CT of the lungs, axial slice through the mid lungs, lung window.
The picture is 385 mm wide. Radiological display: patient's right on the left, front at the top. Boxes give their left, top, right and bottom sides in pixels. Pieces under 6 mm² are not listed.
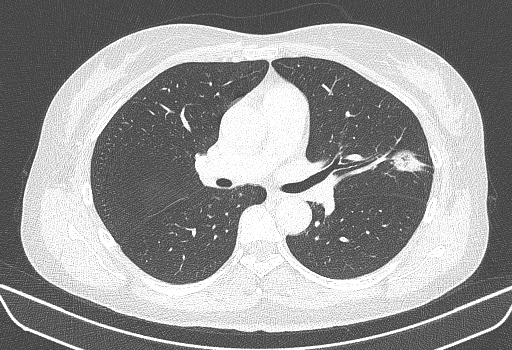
{"findings": "Solid nodule in the mid left lung, surrounded by aerated lung, about 25 x 19 mm in this plane.", "position": "left=390, top=150, right=420, bottom=174.", "impression": "Suspicious for primary lung cancer."}